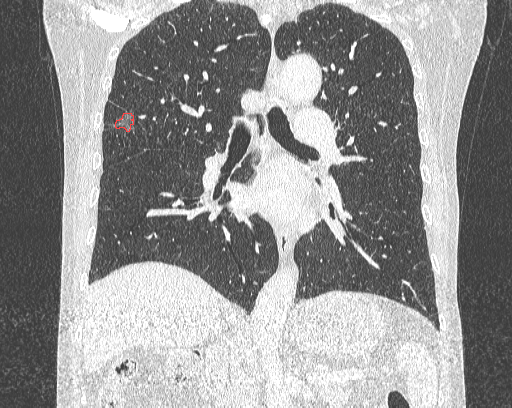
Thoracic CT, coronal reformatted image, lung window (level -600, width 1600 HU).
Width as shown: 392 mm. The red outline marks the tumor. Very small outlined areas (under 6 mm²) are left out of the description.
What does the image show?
This plane shows a nodule within the mid right lung, with aerated lung around it, about 15 by 13 mm. Only the margin of the tumor lies in this plane.